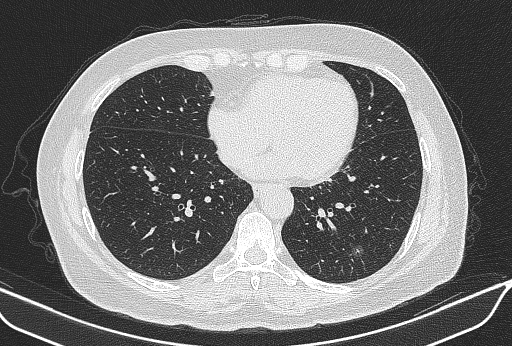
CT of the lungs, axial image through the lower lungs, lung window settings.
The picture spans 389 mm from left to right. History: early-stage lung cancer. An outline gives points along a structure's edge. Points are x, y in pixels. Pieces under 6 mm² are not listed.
FINDINGS: Nodule in the lower left lung, surrounded by aerated lung, toward the back, about 1.2 x 1.0 cm in this plane. The tumor is larger on the slices below. Its outline runs through (353, 245) (361, 246) (362, 253) (360, 258) (353, 256) (352, 253).